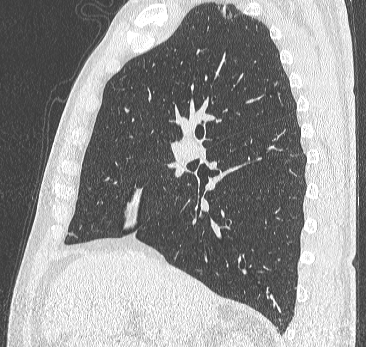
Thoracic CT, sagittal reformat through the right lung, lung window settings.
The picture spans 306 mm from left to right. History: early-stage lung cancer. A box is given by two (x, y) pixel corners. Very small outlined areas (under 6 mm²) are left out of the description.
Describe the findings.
A nodule is seen within the upper right lung, with aerated lung around it; it measures about 19 x 10 mm here. In keeping with the known early-stage lung cancer.
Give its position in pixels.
It lies within (217, 5)-(232, 22).